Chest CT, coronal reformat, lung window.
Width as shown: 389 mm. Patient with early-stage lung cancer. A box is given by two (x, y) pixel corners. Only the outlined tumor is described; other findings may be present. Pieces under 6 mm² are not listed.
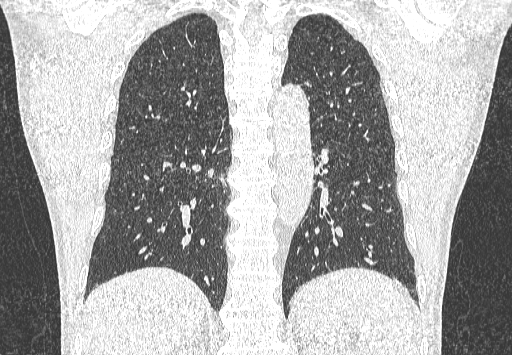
FINDINGS: There is a nodule in the mid right lung, measuring about 12 by 8 mm on this plane. Only the margin of the tumor lies in this plane. Position: (215, 174)-(225, 187).